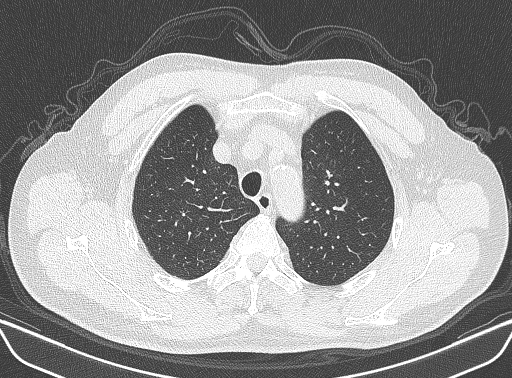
CT of the chest, axial image at the level of the upper lung zones, lung window (level -600, width 1500 HU).
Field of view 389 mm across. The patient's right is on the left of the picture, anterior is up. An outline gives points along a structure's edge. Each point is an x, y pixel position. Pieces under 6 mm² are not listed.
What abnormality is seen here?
This slice shows a nodule in the upper left lung, surrounded by aerated lung, about 11 by 7 mm. This slice lies near the lower end of the tumor.
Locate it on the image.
Its edge follows 327,169 331,172 334,169 336,169 338,172 333,177 330,176 328,177 325,172.